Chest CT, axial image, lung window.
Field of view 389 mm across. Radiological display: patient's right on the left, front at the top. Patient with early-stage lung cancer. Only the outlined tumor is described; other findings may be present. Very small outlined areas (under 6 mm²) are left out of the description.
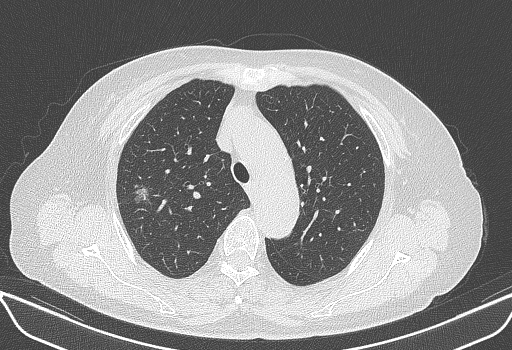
Description: Nodule in the right lung, surrounded by aerated lung, about 17 by 12 mm in this plane.
IMPRESSION: This is the known early-stage lung cancer.